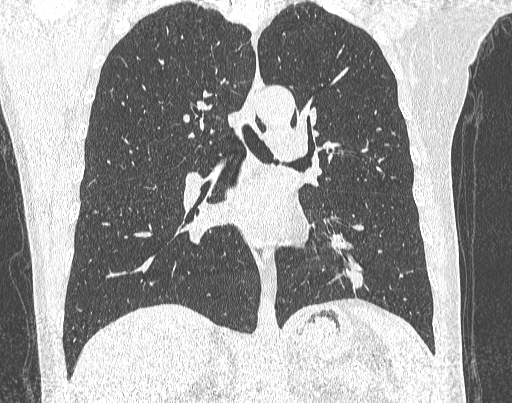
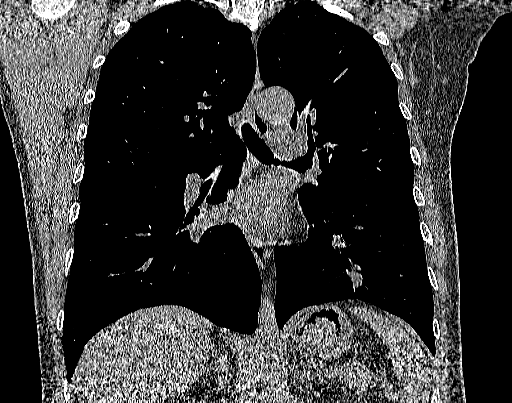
Chest CT, coronal reformat, lung window, then mediastinal window.
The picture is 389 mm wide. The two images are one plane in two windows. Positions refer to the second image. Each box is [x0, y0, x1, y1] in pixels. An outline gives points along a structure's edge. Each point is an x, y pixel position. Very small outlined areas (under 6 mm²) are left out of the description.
FINDINGS: Two separate areas of tumor are outlined on this plane. The tumor lies within the lower left lung, with aerated lung around it. Part 1 measures about 21 x 16 mm. Part 2 measures about 5 by 3 mm. Part 1. Outline: 347,266 350,269 353,269 354,267 361,267 363,286 359,286 356,289 355,287 353,287 353,283 348,277 345,278 342,274 341,275 342,269 345,269. Part 2. Position: [336, 272, 339, 278].
IMPRESSION: Suspicious for primary lung cancer.